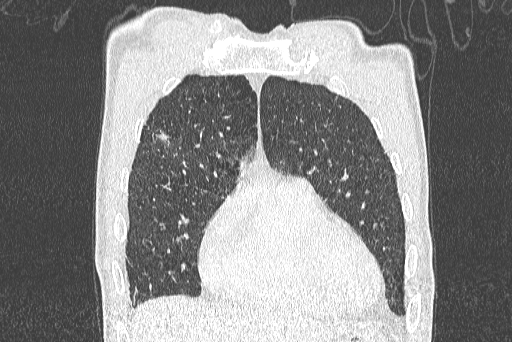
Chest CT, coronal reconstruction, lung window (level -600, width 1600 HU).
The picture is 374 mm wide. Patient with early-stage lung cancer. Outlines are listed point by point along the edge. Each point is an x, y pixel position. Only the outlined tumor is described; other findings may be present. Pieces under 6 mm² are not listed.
This plane shows a nodule within the mid right lung, with aerated lung around it, about 11 by 8 mm. This plane passes near the tumor's edge. Outline: (156, 133) (162, 133) (168, 136) (164, 138) (164, 145) (164, 138) (156, 137).